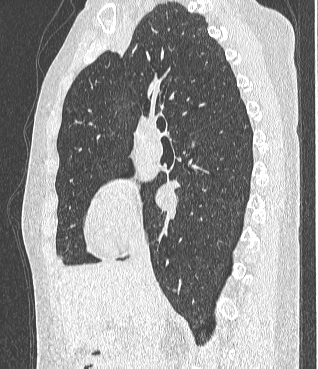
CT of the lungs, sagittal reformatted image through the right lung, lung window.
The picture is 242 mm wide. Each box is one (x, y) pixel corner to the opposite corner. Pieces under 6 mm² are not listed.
Findings: There is a nodule in the mid right lung, measuring about 8 by 5 mm on this plane. This plane passes near the tumor's edge. Its bounding box is (190, 140) to (196, 149).